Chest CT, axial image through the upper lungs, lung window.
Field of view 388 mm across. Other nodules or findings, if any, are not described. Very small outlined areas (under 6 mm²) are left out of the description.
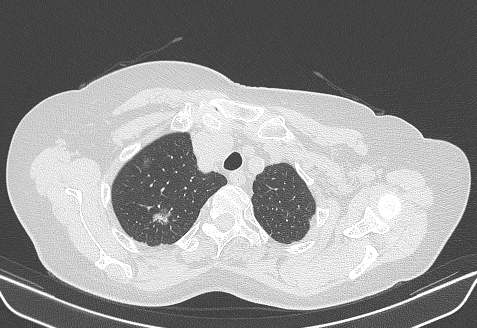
{"findings": "There is a lesion within the upper right lung, with aerated lung around it, toward the back, measuring about 18 x 16 mm on this slice.", "impression": "Concerning for primary lung cancer."}